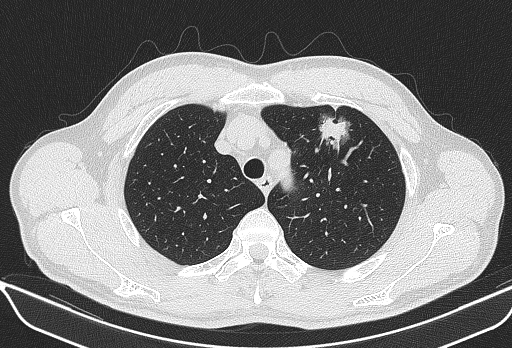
Chest CT, axial image through the upper lungs, lung window.
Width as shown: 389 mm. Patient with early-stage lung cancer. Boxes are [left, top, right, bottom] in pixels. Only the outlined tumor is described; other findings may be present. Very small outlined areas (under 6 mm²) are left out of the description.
On this image: This slice shows a nodule within the upper left lung, with aerated lung around it, toward the front, about 2.9 x 2.5 cm. It lies within [318, 112, 351, 147].
IMPRESSION: In keeping with the known early-stage lung cancer.